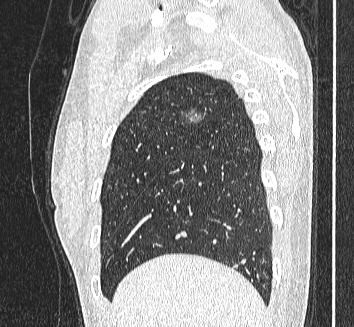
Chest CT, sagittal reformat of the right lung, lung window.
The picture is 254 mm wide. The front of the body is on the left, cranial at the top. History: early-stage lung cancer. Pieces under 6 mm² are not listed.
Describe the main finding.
Nodule within the mid right lung, with aerated lung around it, about 1.7 x 1.5 cm in this plane. This is the known early-stage lung cancer.